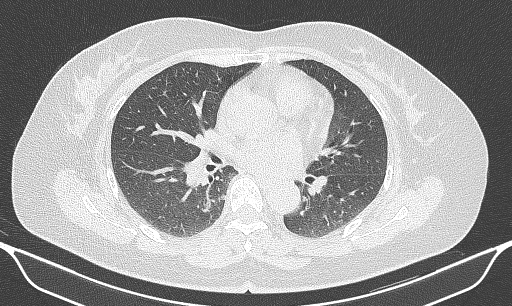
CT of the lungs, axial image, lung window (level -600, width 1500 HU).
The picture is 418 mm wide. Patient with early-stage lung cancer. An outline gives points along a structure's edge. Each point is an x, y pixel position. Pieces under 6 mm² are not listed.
- Findings: A nodule is seen within the right lung, toward the back; it measures about 14 x 9 mm here.
- Position: Its outline runs through 221,193 224,194 225,197 222,204 220,205 220,209 219,209 219,205 217,204 217,202 216,201 215,203 214,202 216,201 215,198 217,198 219,194.
- Impression: This is the known early-stage lung cancer.